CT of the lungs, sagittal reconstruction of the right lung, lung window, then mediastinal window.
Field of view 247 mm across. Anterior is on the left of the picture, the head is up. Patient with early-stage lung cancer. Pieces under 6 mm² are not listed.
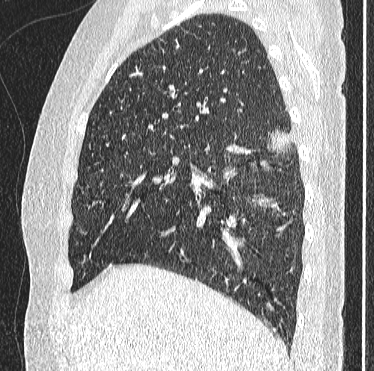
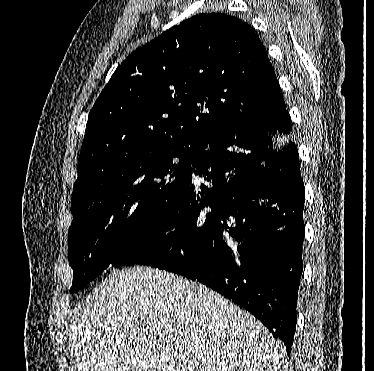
- Findings: A nodule is seen in the mid right lung, surrounded by aerated lung, toward the back; it measures about 1.8 x 1.7 cm here.
- Impression: This is the known early-stage lung cancer.